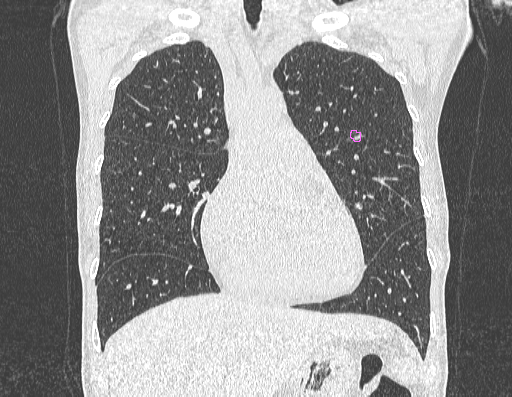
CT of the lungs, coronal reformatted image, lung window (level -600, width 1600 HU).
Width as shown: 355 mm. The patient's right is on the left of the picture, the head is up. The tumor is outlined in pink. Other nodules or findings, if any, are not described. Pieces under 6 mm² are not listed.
This plane shows a nodule in the mid left lung, surrounded by aerated lung, about 8 x 6 mm. Primary lung cancer should be considered.